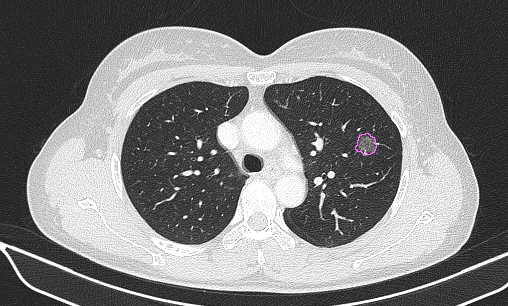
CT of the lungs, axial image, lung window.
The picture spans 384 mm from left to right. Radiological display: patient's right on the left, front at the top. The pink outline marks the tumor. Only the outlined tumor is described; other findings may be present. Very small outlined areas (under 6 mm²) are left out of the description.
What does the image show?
There is a nodule within the left lung, with aerated lung around it, measuring about 16 by 15 mm on this slice. Concerning for primary lung cancer.